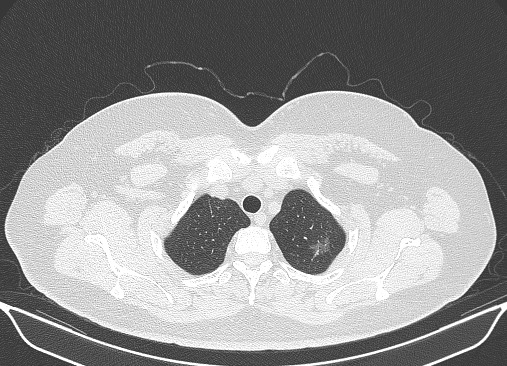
CT of the chest, axial slice at the level of the upper lung zones, lung window settings.
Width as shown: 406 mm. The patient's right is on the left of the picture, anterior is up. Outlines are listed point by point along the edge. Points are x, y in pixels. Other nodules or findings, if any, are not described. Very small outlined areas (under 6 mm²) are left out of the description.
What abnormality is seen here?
There is a nodule within the upper left lung, with aerated lung around it, measuring about 2.1 x 1.6 cm on this slice. Suspicious for primary lung cancer.
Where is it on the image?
Its edge follows (329, 238) (332, 239) (333, 241) (333, 243) (330, 245) (329, 248) (330, 251) (317, 258) (314, 257) (314, 254) (310, 247) (311, 244) (316, 243) (319, 240) (321, 241).